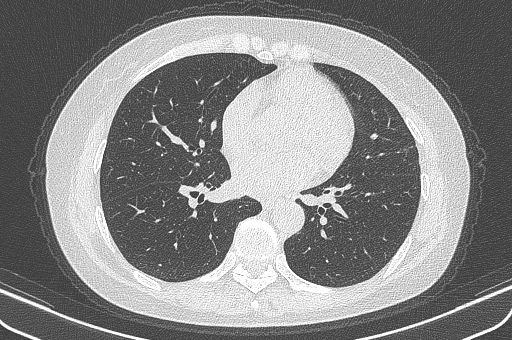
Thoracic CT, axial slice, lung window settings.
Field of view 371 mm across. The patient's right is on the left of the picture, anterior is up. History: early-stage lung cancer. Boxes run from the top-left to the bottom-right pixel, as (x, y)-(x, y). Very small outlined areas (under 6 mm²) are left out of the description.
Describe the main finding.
This slice shows a nodule in the left lung, surrounded by aerated lung, about 11 by 9 mm. This slice lies near the upper end of the tumor.
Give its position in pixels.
Position: (397, 145)-(410, 155).